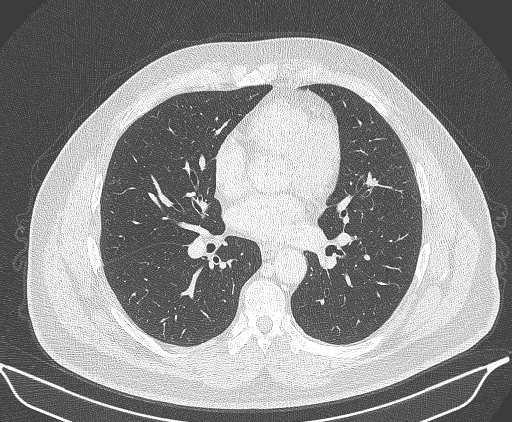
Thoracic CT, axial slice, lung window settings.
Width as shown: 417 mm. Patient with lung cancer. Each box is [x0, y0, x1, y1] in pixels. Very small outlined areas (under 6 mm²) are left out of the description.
- Findings: There is a lesion within the mid left lung, with aerated lung around it, measuring about 20 x 10 mm on this slice. This slice lies near the upper end of the tumor.
- Position: Its bounding box is [380, 164, 403, 175].